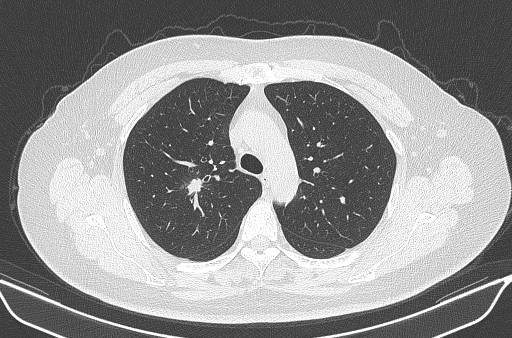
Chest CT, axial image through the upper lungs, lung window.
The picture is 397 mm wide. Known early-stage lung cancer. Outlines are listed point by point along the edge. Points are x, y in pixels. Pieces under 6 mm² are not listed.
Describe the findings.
There is a nodule in the upper right lung, surrounded by aerated lung, measuring about 17 x 16 mm on this slice. This is the known early-stage lung cancer.
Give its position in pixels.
Its outline runs through 194,177 199,178 202,183 201,185 203,187 206,187 206,189 201,189 197,195 190,194 189,195 190,194 188,192 188,185 186,183 188,184.